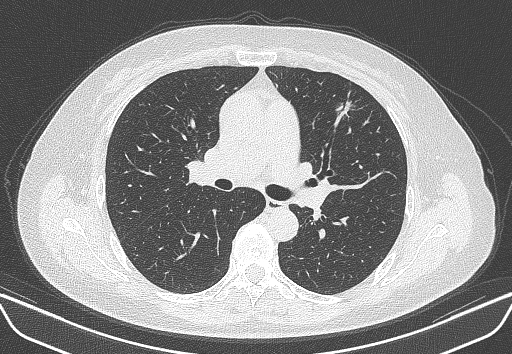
CT of the lungs, transverse slice through the mid lungs, lung window settings.
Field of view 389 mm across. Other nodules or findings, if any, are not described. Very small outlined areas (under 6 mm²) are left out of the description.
Findings: This slice shows a nodule within the mid left lung, with aerated lung around it, toward the front, about 16 by 16 mm.
Impression: Concerning for primary lung cancer.